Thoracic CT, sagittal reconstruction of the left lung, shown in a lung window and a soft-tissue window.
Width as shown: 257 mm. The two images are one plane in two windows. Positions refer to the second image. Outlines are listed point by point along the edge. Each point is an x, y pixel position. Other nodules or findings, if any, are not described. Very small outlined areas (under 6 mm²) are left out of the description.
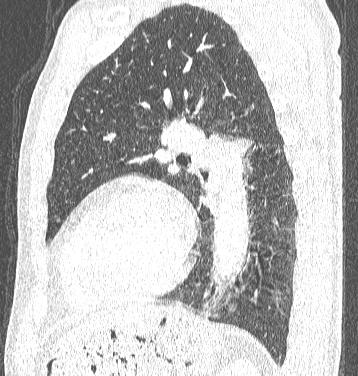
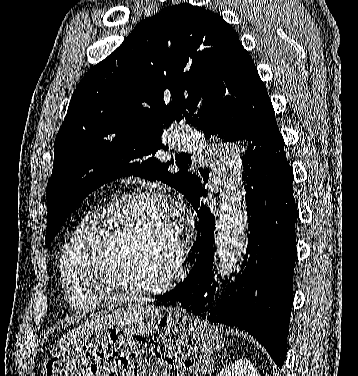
Description: There is a mass within the left lung, measuring about 34 x 26 mm on this plane. It has a median CT number of about 65 HU. Its outline runs through 214,139 221,142 224,146 232,146 235,147 237,150 237,156 235,159 223,161 222,180 221,183 218,185 212,185 209,183 208,171 203,169 202,167 202,161 206,159 208,155 206,149 207,145 209,142 213,141.
Impression: Concerning for primary lung cancer.